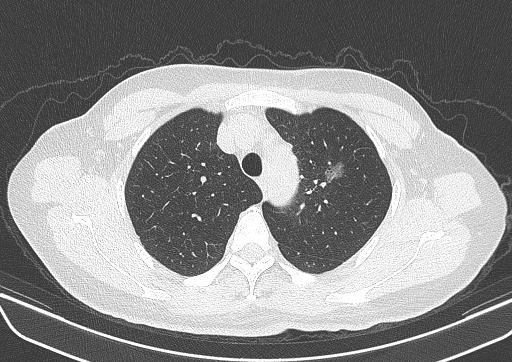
Chest CT, transverse slice through the upper lungs, lung window settings.
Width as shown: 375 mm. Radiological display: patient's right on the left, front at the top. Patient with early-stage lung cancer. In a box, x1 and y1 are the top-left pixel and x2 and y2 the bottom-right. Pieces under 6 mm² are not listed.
{"findings": "The outlined tumor is cut in two separate parts on this slice. The tumor lies in the upper left lung, surrounded by aerated lung. Part 1 measures about 12 x 9 mm. Part 2 measures about 5 by 5 mm. This slice lies near the lower end of the tumor.", "position": "Part 1. Position: x1=326 y1=170 x2=341 y2=180. Part 2. It lies within x1=319 y1=176 x2=324 y2=182."}